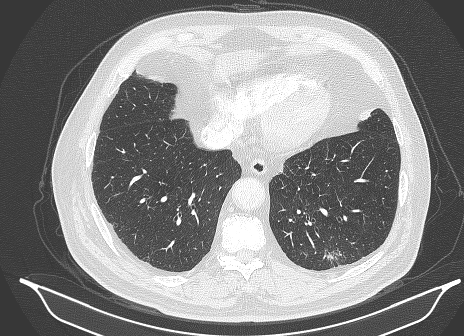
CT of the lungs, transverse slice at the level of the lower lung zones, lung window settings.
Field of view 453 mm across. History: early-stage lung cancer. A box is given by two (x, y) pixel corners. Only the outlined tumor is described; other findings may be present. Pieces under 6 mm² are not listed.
Description: A lesion is seen in the lower left lung, surrounded by aerated lung, posteriorly; it measures about 2.4 x 1.5 cm here. Its bounding box is (321, 248)-(345, 262).
Impression: In keeping with the known early-stage lung cancer.